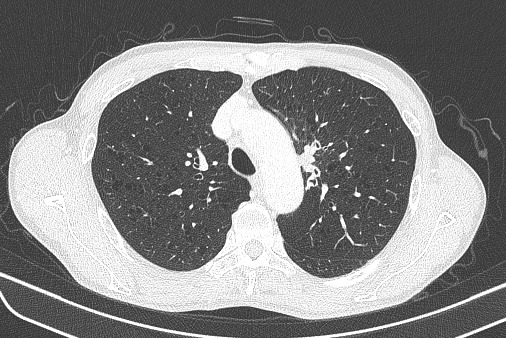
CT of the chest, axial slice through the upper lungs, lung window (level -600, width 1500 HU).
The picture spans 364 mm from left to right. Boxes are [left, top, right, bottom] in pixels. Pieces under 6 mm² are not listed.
There is a lesion in the upper left lung, measuring about 22 by 15 mm on this slice. The tumor is larger on the slices above. Its bounding box is [300, 141, 320, 170].